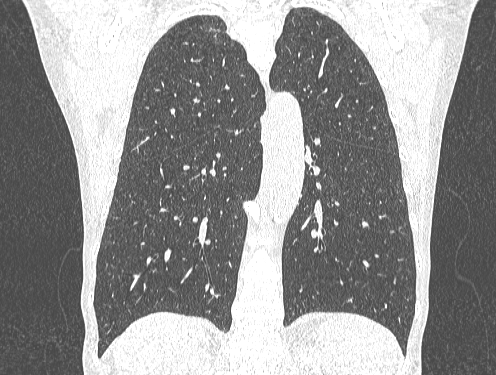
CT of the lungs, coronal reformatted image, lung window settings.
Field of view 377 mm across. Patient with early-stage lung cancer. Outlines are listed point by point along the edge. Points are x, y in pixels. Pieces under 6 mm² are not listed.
- Findings: A nodule is seen within the upper right lung; it measures about 2.2 x 1.2 cm here.
- Position: Its outline runs through 214,25 217,28 222,29 222,37 228,39 227,44 224,44 222,41 219,44 216,40 214,40 213,37 210,36 208,32 207,33 203,32 204,28 208,29 212,28.
- Impression: In keeping with the known early-stage lung cancer.